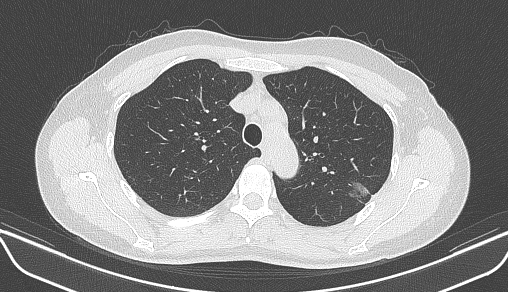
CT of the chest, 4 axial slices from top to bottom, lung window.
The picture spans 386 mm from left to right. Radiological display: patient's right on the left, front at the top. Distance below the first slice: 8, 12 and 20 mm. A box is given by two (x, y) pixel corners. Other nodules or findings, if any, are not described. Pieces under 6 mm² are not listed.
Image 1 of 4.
Nodule within the upper left lung, with aerated lung around it, posteriorly, about 18 by 13 mm in this plane.
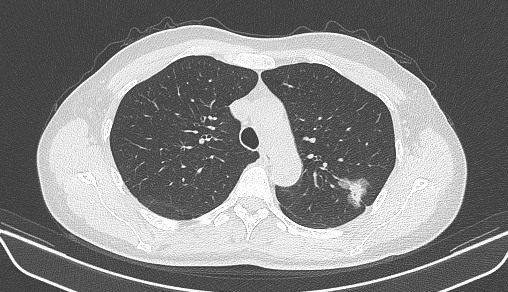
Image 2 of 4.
It measures about 2.8 x 2.4 cm on this slice.
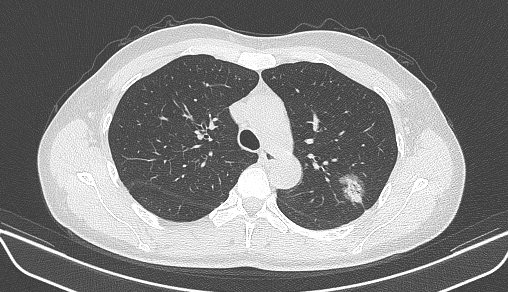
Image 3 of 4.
Nodule in the left lung, surrounded by aerated lung, posteriorly, about 26 x 21 mm in this plane.
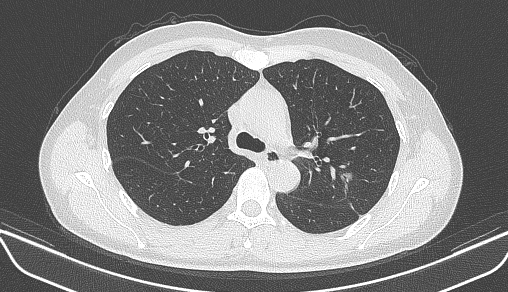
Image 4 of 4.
The nodule measures about 13 x 13 mm here. The tumor is larger on the slices above. It lies within (340, 172)-(355, 188).
Conclusion: Nodule measuring 2.8 x 2.4 cm on its widest slice and 26 mm from top to bottom, volume about 6 mL. Concerning for primary lung cancer.